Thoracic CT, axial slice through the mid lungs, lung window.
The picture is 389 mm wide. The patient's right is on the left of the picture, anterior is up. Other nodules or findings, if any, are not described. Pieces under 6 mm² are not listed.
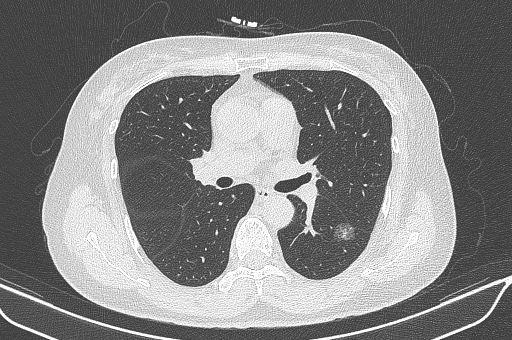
- Findings: This slice shows a nodule within the mid left lung, with aerated lung around it, posteriorly, about 22 by 17 mm.
- Impression: Primary lung cancer should be considered.